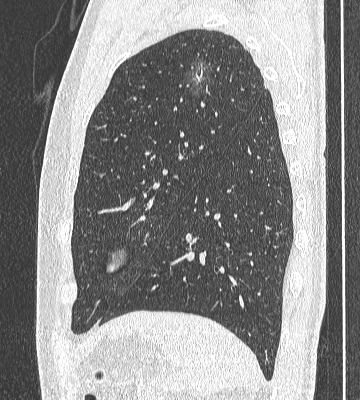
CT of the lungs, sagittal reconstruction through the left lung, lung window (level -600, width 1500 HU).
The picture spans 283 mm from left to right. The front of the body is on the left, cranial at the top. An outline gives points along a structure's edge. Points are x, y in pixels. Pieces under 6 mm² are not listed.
Description: There is a mass in the upper left lung, surrounded by aerated lung, measuring about 37 by 21 mm on this plane. Its edge follows 200,57 202,59 206,57 209,67 212,68 212,73 209,74 211,81 207,83 207,87 204,89 204,96 201,96 199,101 196,102 193,95 194,89 188,86 186,76 188,70 192,69 192,60 198,60.
Impression: Concerning for primary lung cancer.